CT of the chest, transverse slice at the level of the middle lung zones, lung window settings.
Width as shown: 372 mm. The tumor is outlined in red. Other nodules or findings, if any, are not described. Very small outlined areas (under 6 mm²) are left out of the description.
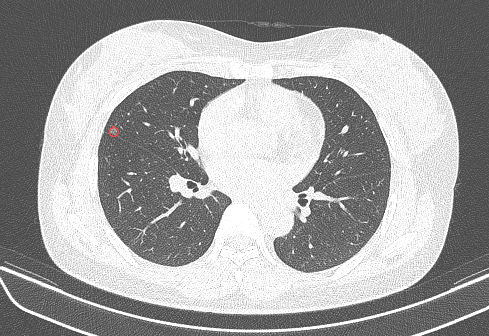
Description: Nodule within the mid right lung, with aerated lung around it, toward the front, about 7 x 6 mm in this plane. The tumor is larger on the slices above.